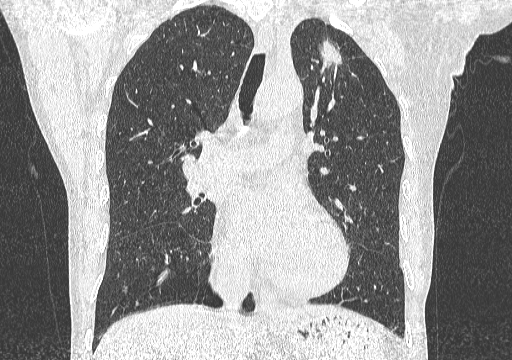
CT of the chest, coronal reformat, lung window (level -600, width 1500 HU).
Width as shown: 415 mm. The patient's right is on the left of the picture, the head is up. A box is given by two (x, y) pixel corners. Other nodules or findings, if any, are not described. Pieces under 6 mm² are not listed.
FINDINGS: Solid nodule within the upper left lung, with aerated lung around it, about 28 x 20 mm in this plane. Position: (318, 37)-(342, 68).
IMPRESSION: Concerning for primary lung cancer.